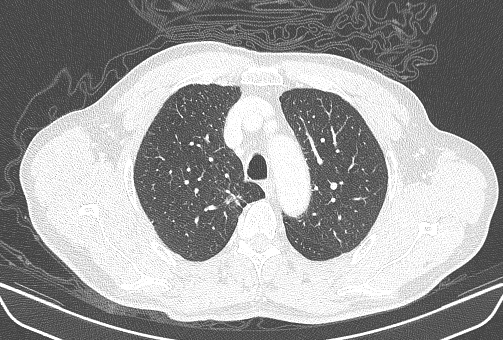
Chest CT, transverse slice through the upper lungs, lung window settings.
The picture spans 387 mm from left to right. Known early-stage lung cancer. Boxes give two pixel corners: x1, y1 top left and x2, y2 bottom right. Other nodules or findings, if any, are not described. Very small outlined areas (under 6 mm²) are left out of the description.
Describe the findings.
Nodule in the upper right lung, about 15 x 11 mm in this plane. In keeping with the known early-stage lung cancer.
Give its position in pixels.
Its bounding box is x1=226 y1=191 x2=244 y2=205.